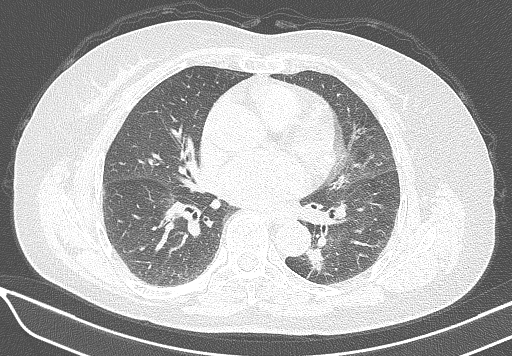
Thoracic CT, transverse slice, lung window.
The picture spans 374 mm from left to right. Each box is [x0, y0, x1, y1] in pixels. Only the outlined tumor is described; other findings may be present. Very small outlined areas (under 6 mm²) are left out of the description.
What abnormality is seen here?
This slice shows a solid nodule in the left lung, toward the back, about 2.0 x 1.4 cm. Concerning for primary lung cancer.
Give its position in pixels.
Location on the image: [305, 248, 325, 271].